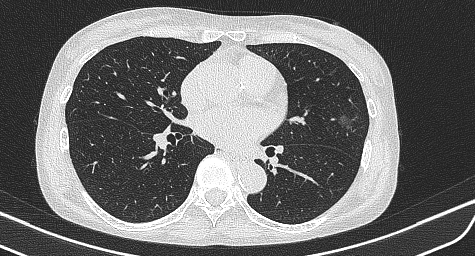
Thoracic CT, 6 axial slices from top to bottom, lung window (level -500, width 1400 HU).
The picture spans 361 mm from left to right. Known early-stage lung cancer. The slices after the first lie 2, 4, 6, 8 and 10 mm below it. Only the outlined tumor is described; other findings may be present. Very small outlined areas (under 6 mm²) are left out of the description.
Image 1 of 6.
This slice shows a nodule within the mid left lung, with aerated lung around it, about 17 x 15 mm.
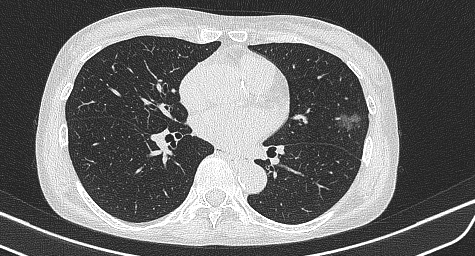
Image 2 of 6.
The nodule measures about 1.9 x 1.7 cm here.
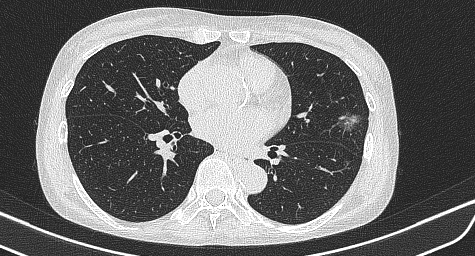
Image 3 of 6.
It measures about 21 by 18 mm on this slice.
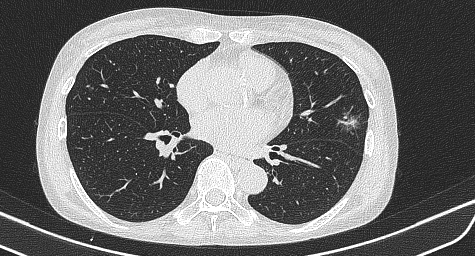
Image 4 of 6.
The nodule measures about 2.1 x 1.8 cm here.
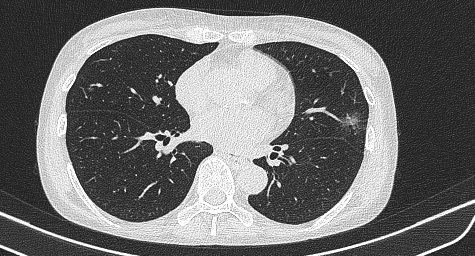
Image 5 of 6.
It measures about 2.1 x 1.8 cm on this slice.
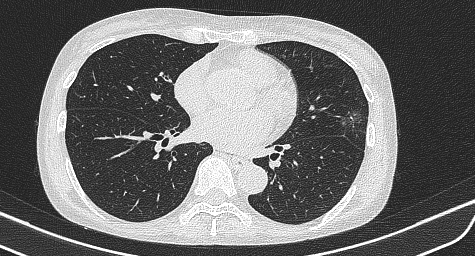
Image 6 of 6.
It measures about 18 by 8 mm on this slice.
Conclusion: The nodule measures 21 by 18 mm at its widest and spans 13 mm craniocaudally. In keeping with the known early-stage lung cancer.